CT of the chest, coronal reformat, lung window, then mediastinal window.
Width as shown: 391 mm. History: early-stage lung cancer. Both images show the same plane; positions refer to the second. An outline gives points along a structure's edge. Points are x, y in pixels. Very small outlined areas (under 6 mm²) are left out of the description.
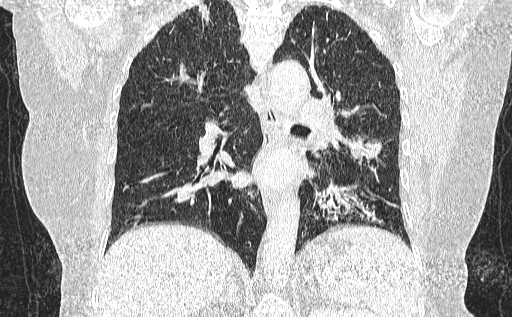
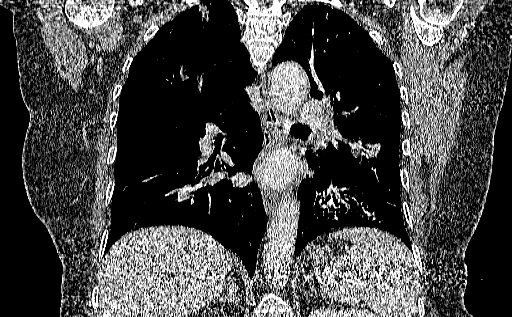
{"findings": "This plane shows a solid nodule within the left lung, with aerated lung around it, about 2.6 x 1.9 cm.", "appearance": "It has a median CT number of about 50 HU.", "position": "(355, 141) (363, 141) (364, 144) (367, 141) (370, 144) (373, 141) (382, 141) (381, 152) (378, 153) (375, 159) (368, 160) (360, 159) (359, 157) (358, 159) (355, 159) (354, 156) (351, 154) (351, 144) (354, 144).", "impression": "This is the known early-stage lung cancer."}